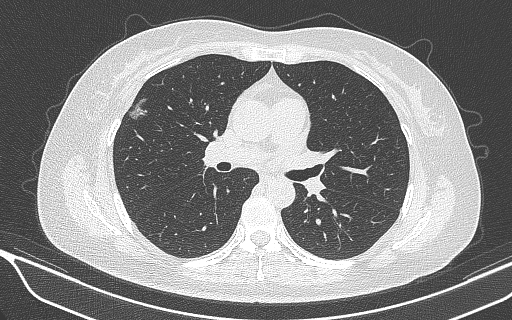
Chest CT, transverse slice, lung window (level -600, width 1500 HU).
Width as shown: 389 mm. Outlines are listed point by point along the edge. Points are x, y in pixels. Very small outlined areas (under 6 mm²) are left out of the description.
A nodule is seen in the mid right lung, anteriorly; it measures about 21 x 14 mm here. Its outline runs through 142,99 149,99 149,102 145,104 149,107 147,112 148,115 146,117 144,116 139,117 136,120 130,118 128,114 129,111 135,106 136,102. Concerning for primary lung cancer.